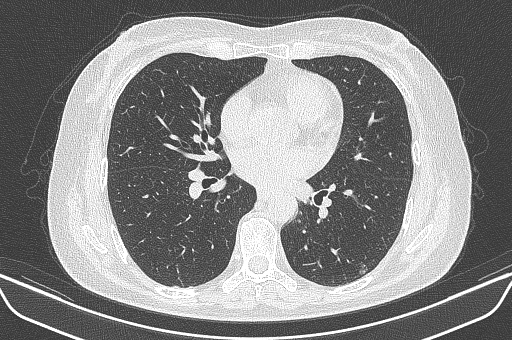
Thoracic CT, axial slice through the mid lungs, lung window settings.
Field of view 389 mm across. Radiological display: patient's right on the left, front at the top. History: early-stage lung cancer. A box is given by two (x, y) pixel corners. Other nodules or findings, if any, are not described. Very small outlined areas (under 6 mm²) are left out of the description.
- Findings: Nodule within the mid left lung, toward the back, about 11 x 7 mm in this plane. The tumor is larger on the slices below.
- Position: Its bounding box is (356, 262)-(367, 273).